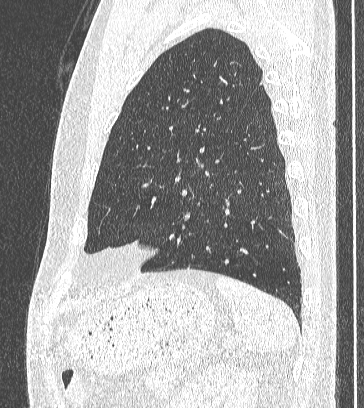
Chest CT, sagittal reformatted image through the left lung, lung window.
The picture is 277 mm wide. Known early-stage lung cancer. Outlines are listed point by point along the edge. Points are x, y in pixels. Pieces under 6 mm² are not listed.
{"findings": "Nodule in the mid left lung, surrounded by aerated lung, about 7 by 6 mm in this plane. Only the margin of the tumor lies in this plane.", "position": "197,167 199,168 199,175 197,175 196,171 195,173 193,173 193,171."}